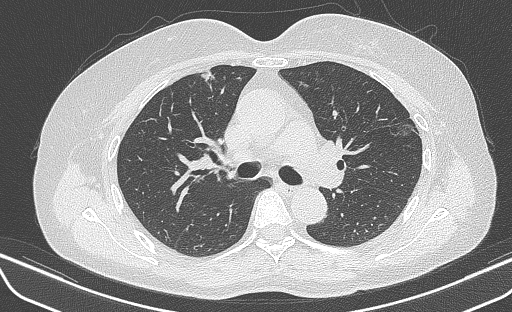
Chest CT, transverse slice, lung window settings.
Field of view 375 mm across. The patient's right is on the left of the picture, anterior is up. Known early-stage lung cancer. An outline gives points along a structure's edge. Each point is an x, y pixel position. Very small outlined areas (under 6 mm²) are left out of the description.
A nodule is seen in the right lung, anteriorly; it measures about 11 x 8 mm here. Its outline runs through (206, 71) (211, 72) (215, 78) (211, 81) (205, 80) (201, 74). In keeping with the known early-stage lung cancer.